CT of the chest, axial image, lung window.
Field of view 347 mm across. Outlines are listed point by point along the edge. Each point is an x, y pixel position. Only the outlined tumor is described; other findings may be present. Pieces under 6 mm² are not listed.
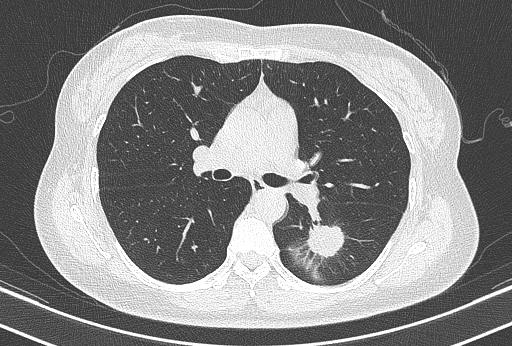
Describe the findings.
Solid nodule within the mid left lung, with aerated lung around it, posteriorly, about 27 by 25 mm in this plane. Suspicious for primary lung cancer.
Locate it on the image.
Its edge follows 321,225 335,226 343,232 342,251 339,254 335,254 331,259 327,259 320,254 314,253 309,249 307,244 307,239 310,232 312,231 312,227.